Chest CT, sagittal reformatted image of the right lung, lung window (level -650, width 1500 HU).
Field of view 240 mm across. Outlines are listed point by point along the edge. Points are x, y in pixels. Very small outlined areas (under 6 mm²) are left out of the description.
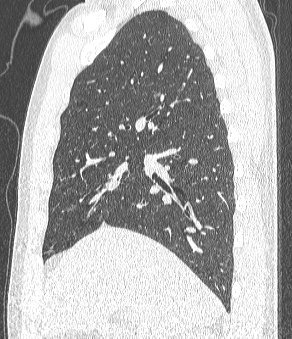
- Findings: There is a nodule within the right lung, with aerated lung around it, measuring about 10 x 8 mm on this plane.
- Position: Its outline runs through (156, 90) (161, 91) (161, 93) (163, 94) (163, 97) (161, 98) (159, 97) (156, 99) (153, 98) (153, 95) (155, 94).
- Impression: Suspicious for primary lung cancer.